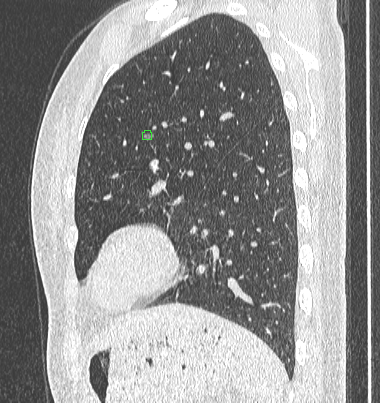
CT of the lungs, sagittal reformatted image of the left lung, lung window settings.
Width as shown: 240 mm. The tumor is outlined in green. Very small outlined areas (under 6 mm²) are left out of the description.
Nodule within the left lung, with aerated lung around it, about 6 by 6 mm in this plane. This plane passes near the tumor's edge.